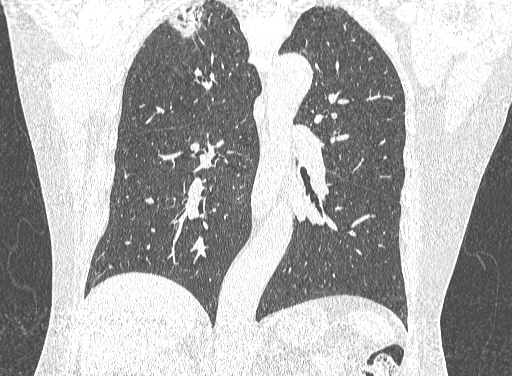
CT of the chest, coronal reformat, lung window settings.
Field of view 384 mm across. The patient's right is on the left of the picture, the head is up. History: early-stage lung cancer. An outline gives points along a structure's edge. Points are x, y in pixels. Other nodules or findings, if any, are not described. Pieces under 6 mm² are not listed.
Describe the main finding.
A mass is seen within the upper right lung; it measures about 34 x 31 mm here. In keeping with the known early-stage lung cancer.
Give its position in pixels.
Its outline runs through (197, 0) (202, 1) (201, 15) (204, 36) (203, 38) (199, 40) (197, 39) (194, 43) (189, 43) (182, 35) (176, 34) (176, 32) (167, 23) (167, 20) (169, 19) (169, 17) (174, 16) (176, 13) (179, 13) (181, 8) (183, 7) (190, 8).